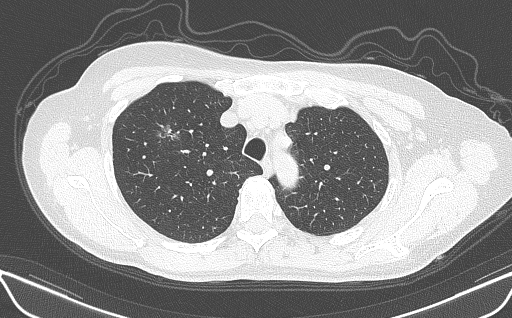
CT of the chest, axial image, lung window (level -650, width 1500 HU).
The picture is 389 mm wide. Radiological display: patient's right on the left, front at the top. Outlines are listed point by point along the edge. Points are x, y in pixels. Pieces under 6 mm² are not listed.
A nodule is seen within the upper right lung, with aerated lung around it; it measures about 14 x 10 mm here. Its edge follows (168, 126) (171, 127) (170, 131) (171, 134) (177, 134) (177, 139) (168, 138) (168, 136) (164, 134) (162, 135) (166, 132) (163, 131) (163, 128). Concerning for primary lung cancer.